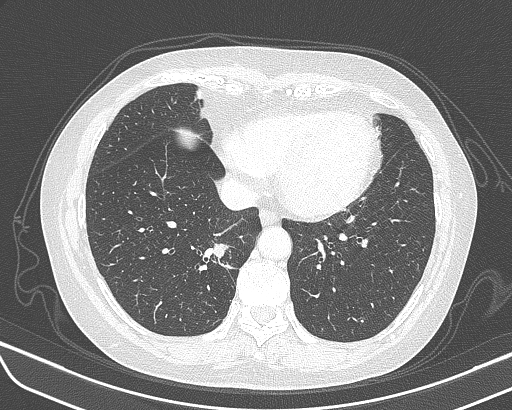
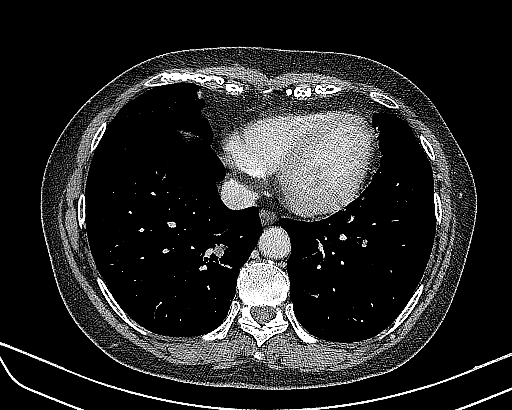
CT of the lungs, axial image at the level of the lower lung zones, shown in a lung window and a soft-tissue window.
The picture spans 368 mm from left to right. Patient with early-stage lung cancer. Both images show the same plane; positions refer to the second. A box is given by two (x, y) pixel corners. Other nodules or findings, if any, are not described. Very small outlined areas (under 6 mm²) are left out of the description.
Description: A lesion is seen within the lower right lung; it measures about 1.4 x 1.3 cm here. The tumor is larger on the slices below. It lies within (213, 241)-(229, 257).